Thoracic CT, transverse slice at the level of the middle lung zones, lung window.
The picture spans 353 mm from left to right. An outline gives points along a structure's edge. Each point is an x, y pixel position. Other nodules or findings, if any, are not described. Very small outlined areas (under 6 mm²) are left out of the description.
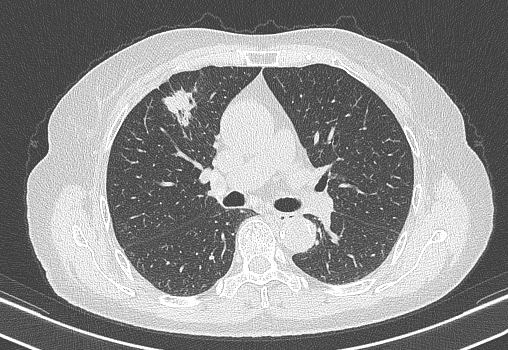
On this image: This slice shows a solid lesion in the mid right lung, surrounded by aerated lung, toward the front, about 2.8 x 2.4 cm. Its edge follows 188,88 195,88 197,93 194,95 194,108 190,112 190,123 182,125 176,114 167,108 166,104 163,102 163,97 165,95 170,96 171,93 183,89 186,93.
Summary: Concerning for primary lung cancer.